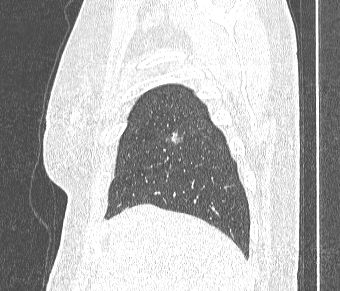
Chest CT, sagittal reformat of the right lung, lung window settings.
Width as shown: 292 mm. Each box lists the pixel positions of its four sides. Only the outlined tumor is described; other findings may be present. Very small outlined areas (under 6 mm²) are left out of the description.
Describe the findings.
There is a nodule within the mid right lung, with aerated lung around it, measuring about 1.3 x 1.0 cm on this plane. Concerning for primary lung cancer.
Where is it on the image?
Position: left=171, top=131, right=181, bottom=144.